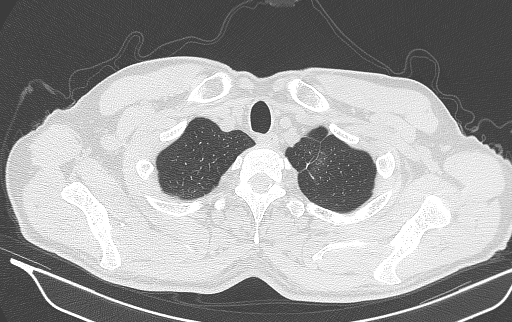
Chest CT, transverse slice, lung window (level -600, width 1600 HU).
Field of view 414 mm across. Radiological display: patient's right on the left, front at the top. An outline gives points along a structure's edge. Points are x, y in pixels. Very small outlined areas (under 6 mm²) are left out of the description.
Findings: Lesion in the upper left lung, surrounded by aerated lung, about 16 by 10 mm in this plane. The tumor is larger on the slices below. Its outline runs through 313,147 315,147 317,150 317,152 314,156 317,161 314,165 311,166 307,163 306,160 309,156 314,154 315,150.